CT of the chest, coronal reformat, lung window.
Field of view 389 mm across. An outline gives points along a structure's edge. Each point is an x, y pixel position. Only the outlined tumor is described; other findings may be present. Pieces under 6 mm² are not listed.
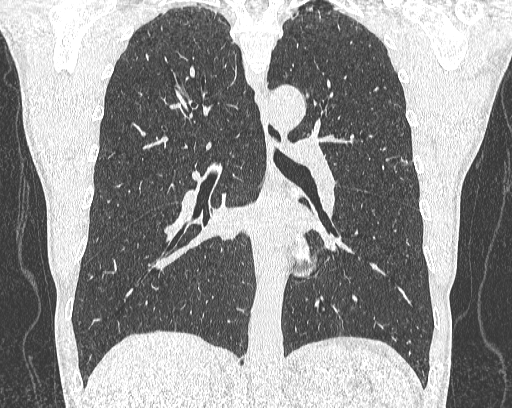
There is a nodule in the mid left lung, measuring about 13 x 12 mm on this plane. Its outline runs through 403,154 411,155 414,162 413,166 401,165 401,158. Concerning for primary lung cancer.